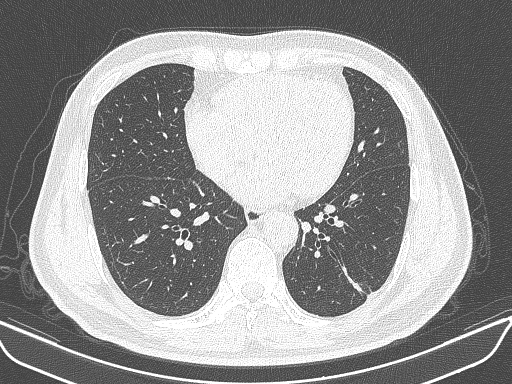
CT of the lungs, transverse slice through the lower lungs, lung window (level -650, width 1500 HU).
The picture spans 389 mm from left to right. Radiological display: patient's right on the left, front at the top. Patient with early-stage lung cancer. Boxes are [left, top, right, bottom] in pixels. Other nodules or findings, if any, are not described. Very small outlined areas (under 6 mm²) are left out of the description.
Findings: The outlined tumor is cut in two separate parts on this slice. The tumor lies in the lower left lung, surrounded by aerated lung, toward the back. Part 1 measures about 5 by 5 mm. Part 2 measures about 5 x 5 mm. The tumor is larger on the slices above. Part 1. Its bounding box is [348, 275, 353, 281]. Part 2. Its bounding box is [356, 286, 361, 291].